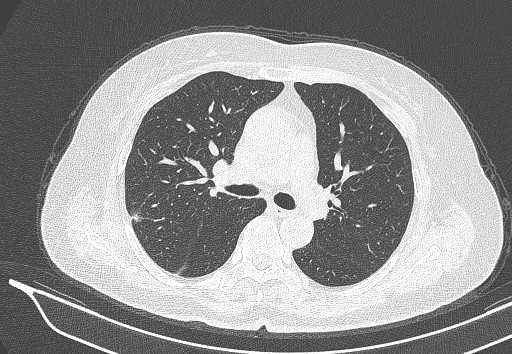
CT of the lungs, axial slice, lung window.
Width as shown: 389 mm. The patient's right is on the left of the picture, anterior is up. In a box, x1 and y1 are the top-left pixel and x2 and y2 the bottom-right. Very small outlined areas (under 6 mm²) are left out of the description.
Description: A nodule is seen in the mid right lung; it measures about 1.2 x 1.1 cm here. Location on the image: x1=131 y1=209 x2=144 y2=223.
Conclusion: Concerning for primary lung cancer.